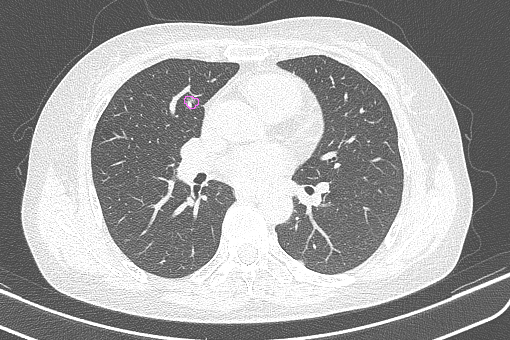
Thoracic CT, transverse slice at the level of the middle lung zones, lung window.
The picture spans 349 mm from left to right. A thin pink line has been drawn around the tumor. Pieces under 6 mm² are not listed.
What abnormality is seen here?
This slice shows a nodule in the mid right lung, surrounded by aerated lung, anteriorly, about 9 x 7 mm. Primary lung cancer should be considered.